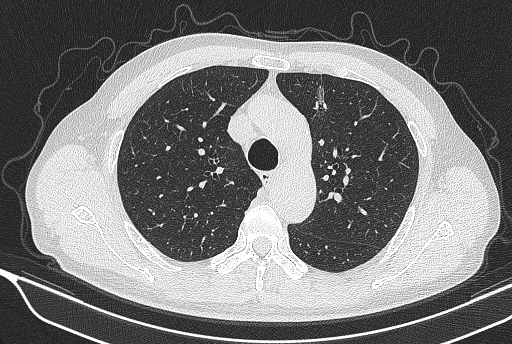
CT of the chest, axial image at the level of the upper lung zones, lung window (level -500, width 1400 HU).
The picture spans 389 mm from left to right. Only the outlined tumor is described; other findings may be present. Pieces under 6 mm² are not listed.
- Findings: A nodule is seen within the upper left lung, with aerated lung around it, anteriorly; it measures about 24 by 15 mm here.
- Impression: Concerning for primary lung cancer.